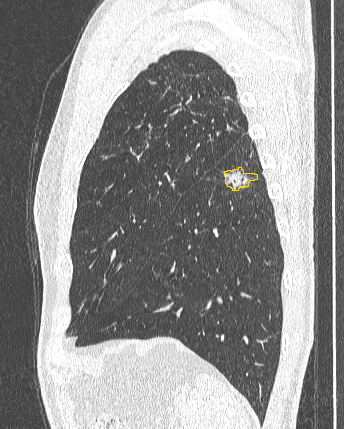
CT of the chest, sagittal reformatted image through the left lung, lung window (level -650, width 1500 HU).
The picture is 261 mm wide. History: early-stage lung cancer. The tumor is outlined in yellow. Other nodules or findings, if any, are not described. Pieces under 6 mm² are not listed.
Findings: Nodule in the mid left lung, surrounded by aerated lung, toward the back, about 25 x 17 mm in this plane.
Conclusion: In keeping with the known early-stage lung cancer.